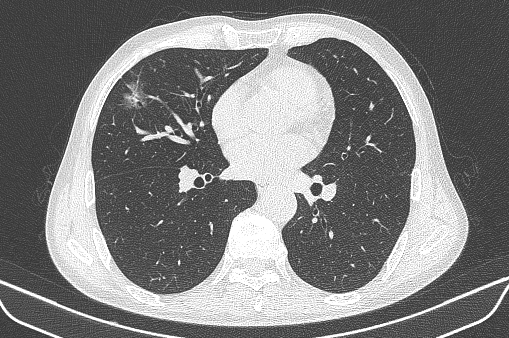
Thoracic CT, transverse slice at the level of the middle lung zones, lung window settings.
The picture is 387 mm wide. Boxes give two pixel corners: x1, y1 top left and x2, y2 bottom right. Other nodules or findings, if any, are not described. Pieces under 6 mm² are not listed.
- Findings: Nodule in the mid right lung, surrounded by aerated lung, anteriorly, about 25 by 22 mm in this plane.
- Position: It lies within x1=122 y1=82 x2=147 y2=109.
- Impression: Primary lung cancer should be considered.